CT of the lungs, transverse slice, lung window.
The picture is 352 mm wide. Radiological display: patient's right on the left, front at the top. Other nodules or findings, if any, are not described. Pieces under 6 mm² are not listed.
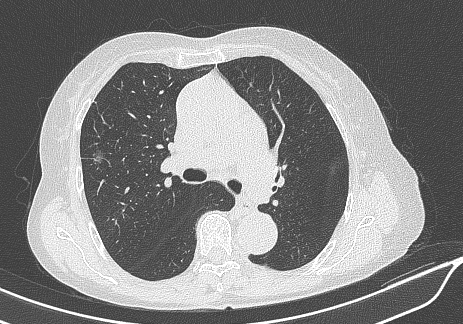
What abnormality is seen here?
Nodule in the mid right lung, surrounded by aerated lung, about 1.5 x 1.1 cm in this plane. Concerning for primary lung cancer.